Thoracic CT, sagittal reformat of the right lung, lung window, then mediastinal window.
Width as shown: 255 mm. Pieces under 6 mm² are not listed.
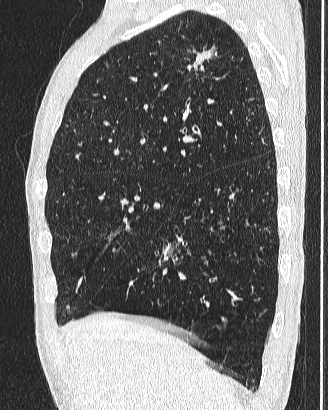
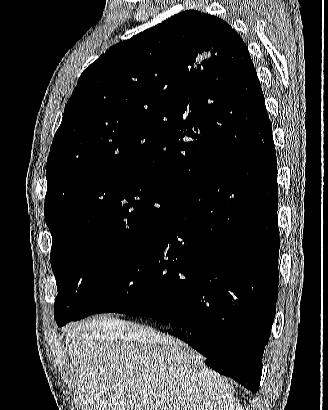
Description: A solid nodule is seen within the upper right lung, with aerated lung around it; it measures about 27 by 17 mm here.
Impression: Suspicious for primary lung cancer.